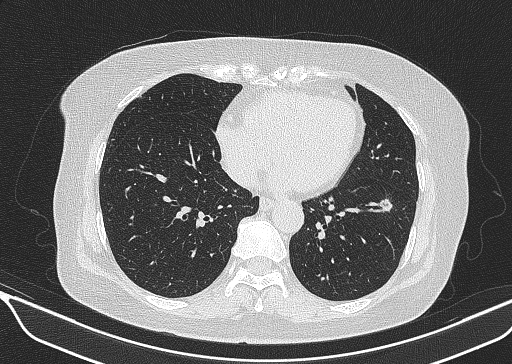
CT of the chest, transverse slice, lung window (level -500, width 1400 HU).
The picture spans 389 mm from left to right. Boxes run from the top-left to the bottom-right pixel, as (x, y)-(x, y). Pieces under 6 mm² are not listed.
FINDINGS: A solid nodule is seen in the lower left lung, surrounded by aerated lung; it measures about 1.1 x 1.0 cm here. Position: (380, 199)-(392, 212).
Conclusion: Suspicious for primary lung cancer.